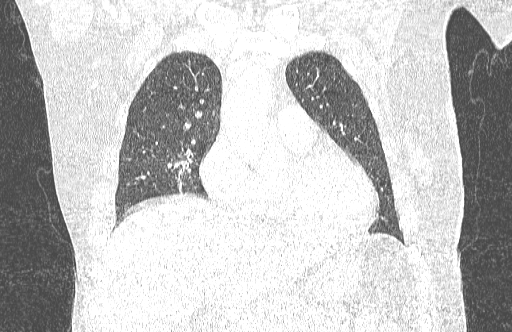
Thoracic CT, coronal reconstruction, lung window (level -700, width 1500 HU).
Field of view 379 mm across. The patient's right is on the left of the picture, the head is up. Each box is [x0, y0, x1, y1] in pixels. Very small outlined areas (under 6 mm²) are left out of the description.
On this image: Two separate areas of tumor are outlined on this plane. The tumor lies within the right lung. Part 1 measures about 9 x 5 mm. Part 2 measures about 6 x 5 mm. This plane passes near the tumor's edge. Part 1. Its bounding box is [169, 163, 177, 171]. Part 2. Position: [180, 169, 185, 175].